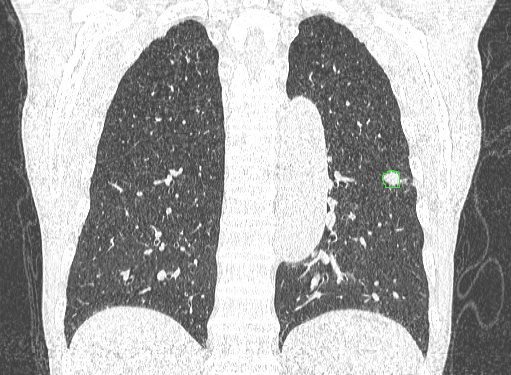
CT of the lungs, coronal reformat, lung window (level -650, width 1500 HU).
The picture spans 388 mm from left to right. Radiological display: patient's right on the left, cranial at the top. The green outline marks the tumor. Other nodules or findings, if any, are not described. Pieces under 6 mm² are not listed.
Findings: Solid nodule within the mid left lung, with aerated lung around it, about 15 x 14 mm in this plane.
Summary: Primary lung cancer should be considered.